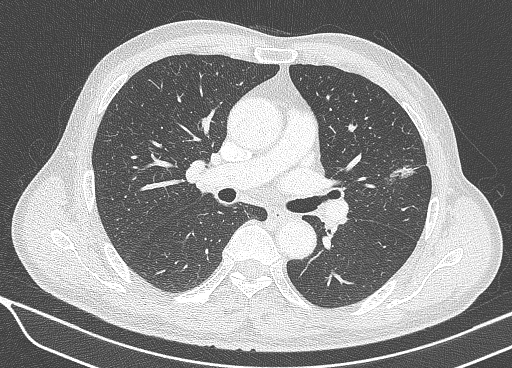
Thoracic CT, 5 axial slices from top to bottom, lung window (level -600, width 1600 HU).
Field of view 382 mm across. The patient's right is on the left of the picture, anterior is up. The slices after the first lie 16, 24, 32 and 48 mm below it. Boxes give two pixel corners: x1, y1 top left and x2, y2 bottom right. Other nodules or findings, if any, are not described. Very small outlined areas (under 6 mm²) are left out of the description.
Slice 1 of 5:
A lesion is seen within the mid left lung, with aerated lung around it; it measures about 2.5 x 1.2 cm here. This slice lies near the upper end of the tumor. Position: x1=385 y1=166 x2=414 y2=184.
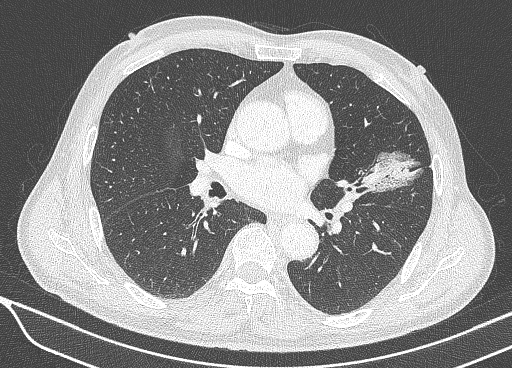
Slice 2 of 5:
A mass is seen in the left lung, surrounded by aerated lung; it measures about 4.4 x 3.1 cm here. It lies within x1=363 y1=152 x2=420 y2=193.
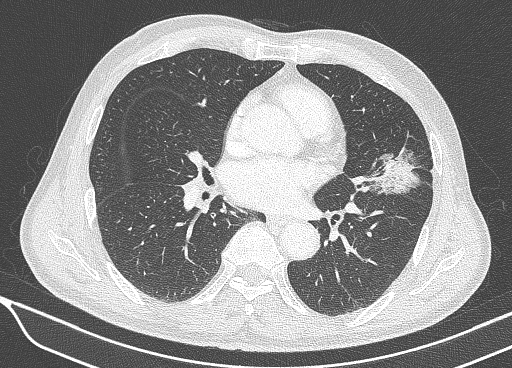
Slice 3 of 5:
At this level it is about 43 x 37 mm. It lies within x1=366 y1=149 x2=418 y2=194.
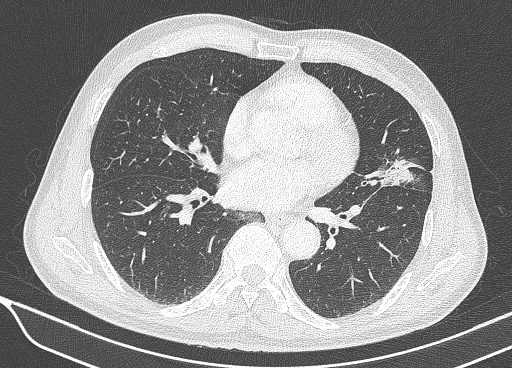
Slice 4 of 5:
The mass measures about 44 by 26 mm here. Its bounding box is x1=362 y1=154 x2=415 y2=188.
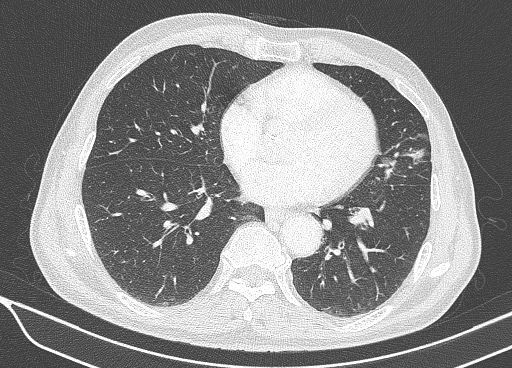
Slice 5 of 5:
Two separate areas of tumor are outlined on this slice. The tumor lies in the lower left lung, surrounded by aerated lung. Part 1 measures about 1.6 x 1.1 cm. Part 2 measures about 6 by 6 mm. This slice lies near the lower end of the tumor. Part 1. It lies within x1=378 y1=162 x2=398 y2=174. Part 2. Its bounding box is x1=407 y1=163 x2=414 y2=169.
Conclusion: Mass measuring 43 x 37 mm on its widest slice and 55 mm from top to bottom, volume about 34 mL. Suspicious for primary lung cancer.